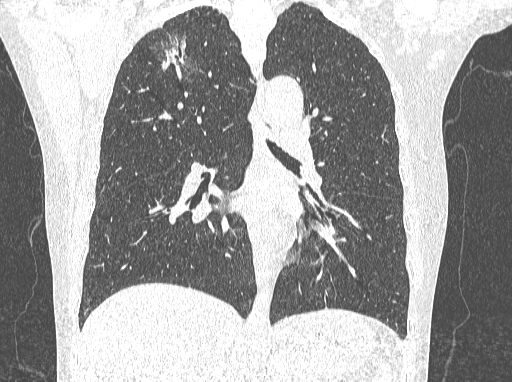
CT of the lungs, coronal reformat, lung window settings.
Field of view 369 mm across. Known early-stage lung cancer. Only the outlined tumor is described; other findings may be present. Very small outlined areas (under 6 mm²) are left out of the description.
On this image: A mass is seen in the upper right lung, surrounded by aerated lung; it measures about 31 x 29 mm here.
IMPRESSION: In keeping with the known early-stage lung cancer.